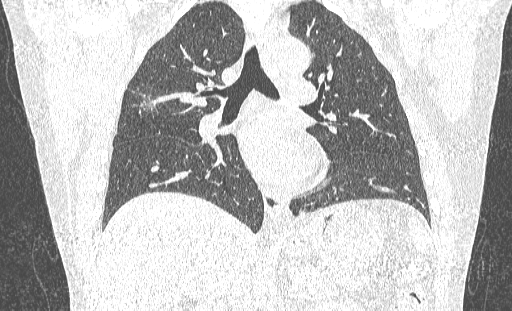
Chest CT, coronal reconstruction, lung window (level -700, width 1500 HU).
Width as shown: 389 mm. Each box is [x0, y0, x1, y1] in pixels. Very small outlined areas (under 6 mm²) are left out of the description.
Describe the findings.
Two separate areas of tumor are outlined on this plane. The tumor lies in the mid right lung, surrounded by aerated lung. Part 1 measures about 18 by 15 mm. Part 2 measures about 6 by 4 mm. Concerning for primary lung cancer.
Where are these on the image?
Part 1. It lies within [140, 93, 161, 111]. Part 2. Location on the image: [137, 93, 141, 99].